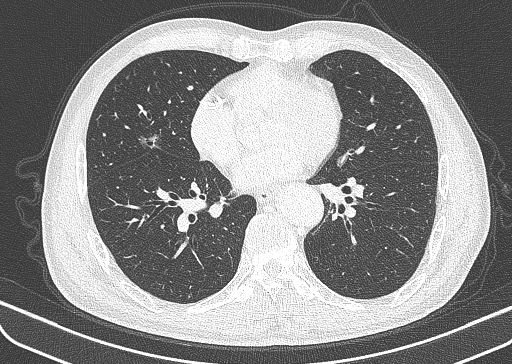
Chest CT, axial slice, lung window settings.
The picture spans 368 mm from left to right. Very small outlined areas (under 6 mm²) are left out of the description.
A nodule is seen in the right lung, surrounded by aerated lung; it measures about 17 x 14 mm here. Suspicious for primary lung cancer.